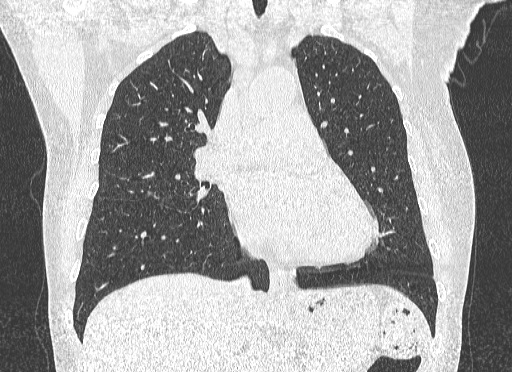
CT of the lungs, coronal reformat, lung window (level -600, width 1500 HU).
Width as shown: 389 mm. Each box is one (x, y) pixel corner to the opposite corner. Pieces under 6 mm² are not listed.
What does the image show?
Two separate areas of tumor are outlined on this plane. The tumor lies within the mid right lung, with aerated lung around it. Part 1 measures about 7 x 6 mm. Part 2 measures about 4 x 4 mm. Concerning for primary lung cancer.
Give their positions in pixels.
Part 1. Location on the image: (147, 188) to (152, 195). Part 2. Its bounding box is (156, 196) to (159, 199).